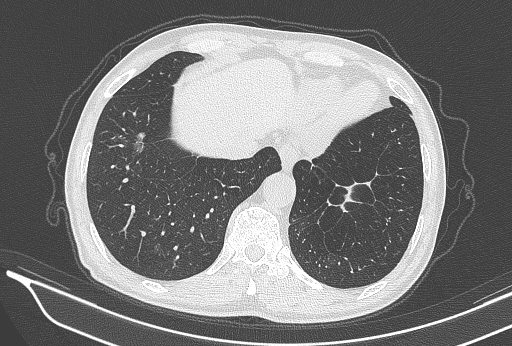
Chest CT, axial image at the level of the lower lung zones, lung window.
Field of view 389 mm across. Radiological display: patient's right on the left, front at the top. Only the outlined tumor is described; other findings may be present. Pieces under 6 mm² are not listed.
Description: This slice shows a nodule in the lower right lung, surrounded by aerated lung, about 1.6 x 1.3 cm.
IMPRESSION: Suspicious for primary lung cancer.